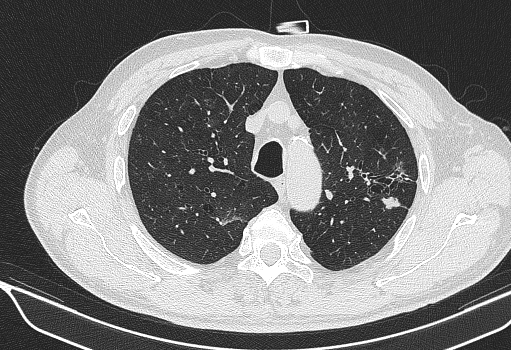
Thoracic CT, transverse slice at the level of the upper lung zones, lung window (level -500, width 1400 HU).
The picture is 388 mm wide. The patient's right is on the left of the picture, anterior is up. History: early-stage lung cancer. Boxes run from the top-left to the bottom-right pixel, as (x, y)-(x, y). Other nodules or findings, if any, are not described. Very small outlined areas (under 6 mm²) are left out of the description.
{"findings": "This slice shows a nodule within the upper right lung, posteriorly, about 14 x 7 mm. This slice lies near the lower end of the tumor.", "position": "It lies within (220, 215)-(236, 225)."}